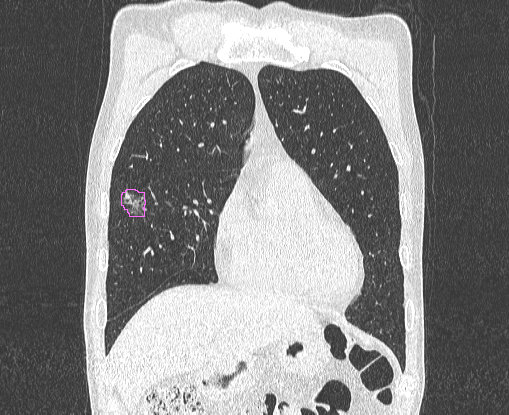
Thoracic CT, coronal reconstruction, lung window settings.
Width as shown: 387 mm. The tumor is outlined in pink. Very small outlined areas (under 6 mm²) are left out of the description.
{"findings": "A nodule is seen in the mid right lung, surrounded by aerated lung; it measures about 23 by 19 mm here.", "impression": "Suspicious for primary lung cancer."}